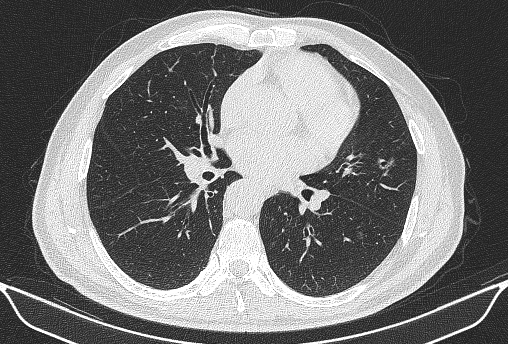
CT of the chest, transverse slice at the level of the middle lung zones, lung window settings.
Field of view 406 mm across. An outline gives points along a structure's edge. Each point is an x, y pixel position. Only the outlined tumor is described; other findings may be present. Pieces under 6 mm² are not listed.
There is a nodule in the mid left lung, surrounded by aerated lung, measuring about 14 by 10 mm on this slice. Its edge follows 389,156 391,159 392,158 395,159 396,161 395,164 390,168 388,167 382,168 380,166 381,162 385,159 388,159. Primary lung cancer should be considered.